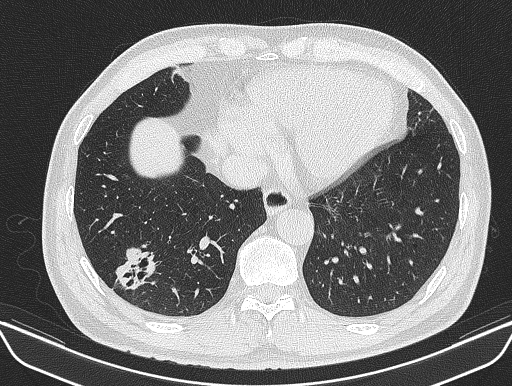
Thoracic CT, transverse slice at the level of the lower lung zones, lung window settings.
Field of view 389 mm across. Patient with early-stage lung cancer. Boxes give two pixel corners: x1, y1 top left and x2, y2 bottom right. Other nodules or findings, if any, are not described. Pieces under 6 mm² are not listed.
Findings: A solid mass is seen in the lower right lung, surrounded by aerated lung, posteriorly; it measures about 36 by 30 mm here. Location on the image: x1=117 y1=246 x2=157 y2=288.
Conclusion: In keeping with the known early-stage lung cancer.